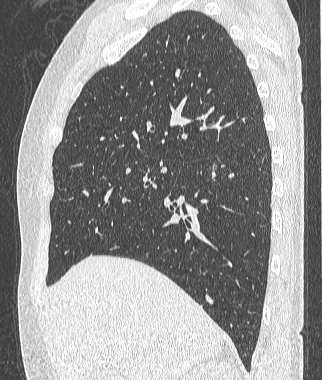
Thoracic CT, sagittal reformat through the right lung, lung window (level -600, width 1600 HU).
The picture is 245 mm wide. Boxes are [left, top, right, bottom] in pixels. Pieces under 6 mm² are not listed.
FINDINGS: Nodule within the mid right lung, with aerated lung around it, toward the back, about 8 x 5 mm in this plane. This plane passes near the tumor's edge. Location on the image: [209, 161, 215, 169].